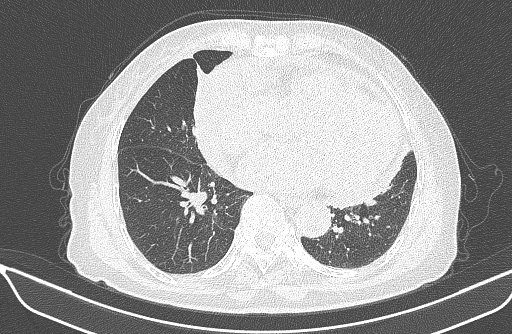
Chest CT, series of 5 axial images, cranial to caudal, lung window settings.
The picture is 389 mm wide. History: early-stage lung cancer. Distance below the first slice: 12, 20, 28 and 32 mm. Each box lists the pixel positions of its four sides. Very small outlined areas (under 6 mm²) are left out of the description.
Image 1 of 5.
This slice shows a nodule within the lower right lung, with aerated lung around it, posteriorly, about 9 by 6 mm. This slice lies near the upper end of the tumor. Position: left=212, top=213, right=218, bottom=224.
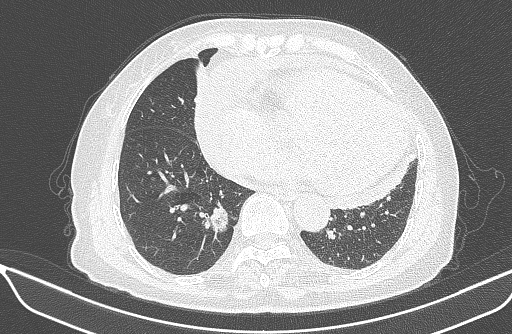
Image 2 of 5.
There is a solid nodule within the lower right lung, toward the back, measuring about 2.0 x 1.7 cm on this slice.
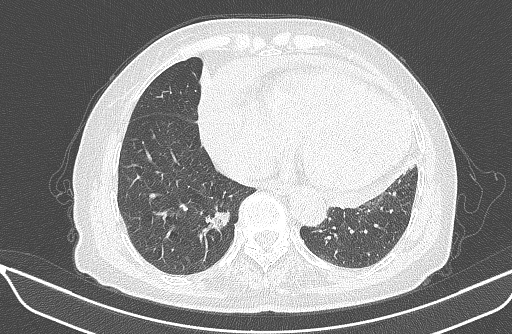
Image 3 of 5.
It measures about 20 by 13 mm on this slice.
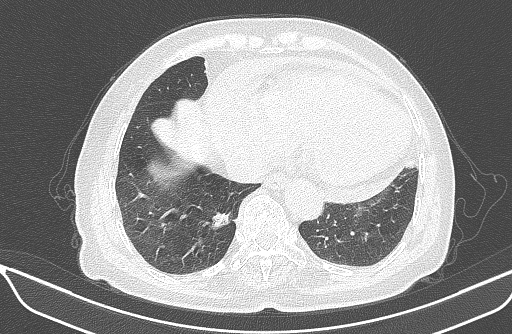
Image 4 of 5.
At this level it is about 1.4 x 1.2 cm. Location on the image: left=213, top=212, right=227, bottom=227.
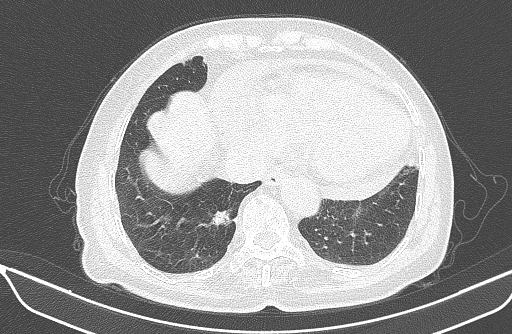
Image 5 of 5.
The nodule measures about 15 by 12 mm here. Location on the image: left=213, top=211, right=227, bottom=227.
Conclusion: Solid nodule measuring 20 by 17 mm on its widest slice and 38 mm from top to bottom, volume about 5.4 mL. In keeping with the known early-stage lung cancer.